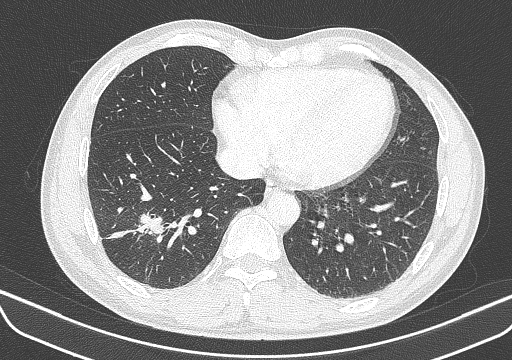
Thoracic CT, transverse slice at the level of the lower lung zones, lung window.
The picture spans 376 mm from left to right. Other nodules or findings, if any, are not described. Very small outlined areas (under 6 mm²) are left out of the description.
Description: A lesion is seen within the lower right lung, toward the back; it measures about 22 by 19 mm here. This slice lies near the lower end of the tumor.